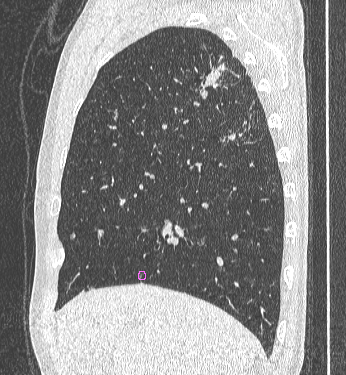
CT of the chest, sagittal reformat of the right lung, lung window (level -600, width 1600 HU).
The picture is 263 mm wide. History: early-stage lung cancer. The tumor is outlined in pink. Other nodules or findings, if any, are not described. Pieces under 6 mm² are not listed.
- Findings: A nodule is seen in the lower right lung, surrounded by aerated lung; it measures about 6 by 5 mm here. This plane passes near the tumor's edge.